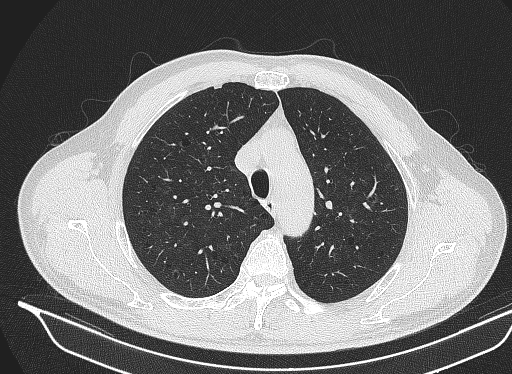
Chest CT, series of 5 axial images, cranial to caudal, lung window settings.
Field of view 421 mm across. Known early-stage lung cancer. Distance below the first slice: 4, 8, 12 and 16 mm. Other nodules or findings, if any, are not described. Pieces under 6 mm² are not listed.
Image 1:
This slice shows a nodule in the upper left lung, surrounded by aerated lung, about 2.1 x 1.6 cm.
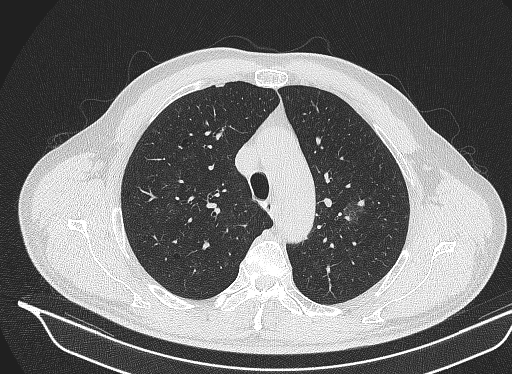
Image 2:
At this level it is about 23 x 19 mm.
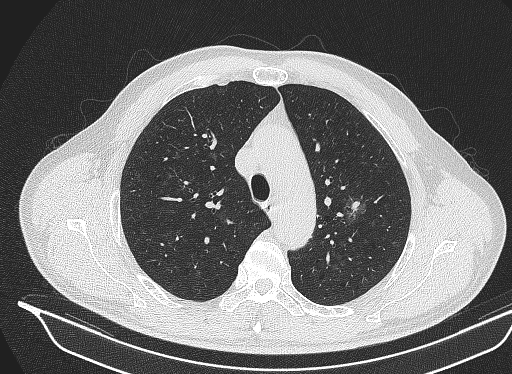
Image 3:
At this level it is about 2.3 x 2.1 cm.
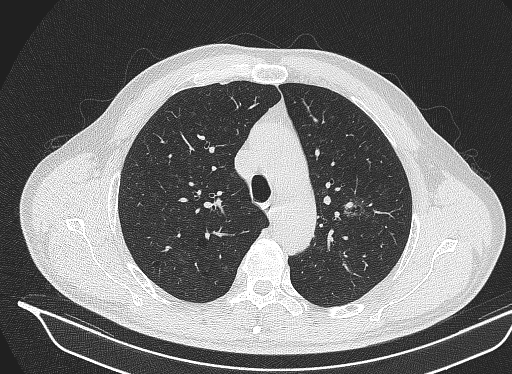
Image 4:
It measures about 21 x 19 mm on this slice.
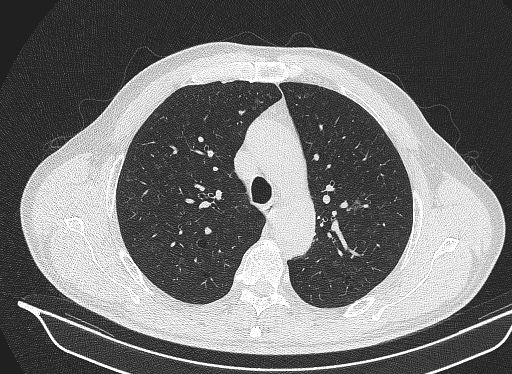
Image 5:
It measures about 17 x 13 mm on this slice.
Impression: Nodule measuring 2.6 x 2.1 cm on its widest slice and 24 mm from top to bottom, volume about 5.1 mL. This is the known early-stage lung cancer.